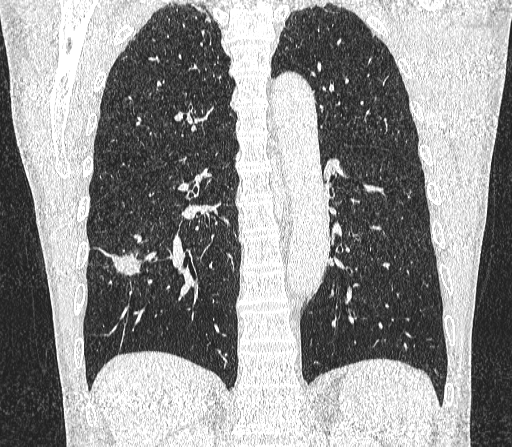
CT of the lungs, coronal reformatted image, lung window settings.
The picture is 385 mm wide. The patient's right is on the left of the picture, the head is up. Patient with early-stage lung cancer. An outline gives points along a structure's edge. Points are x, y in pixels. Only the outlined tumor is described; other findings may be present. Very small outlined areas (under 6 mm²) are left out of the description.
This plane shows a solid nodule within the lower right lung, with aerated lung around it, about 2.3 x 1.9 cm. Outline: (129, 254) (134, 255) (135, 258) (140, 262) (140, 268) (136, 271) (136, 273) (133, 276) (122, 276) (121, 274) (115, 272) (113, 257) (114, 255) (119, 255) (121, 257) (122, 255). In keeping with the known early-stage lung cancer.